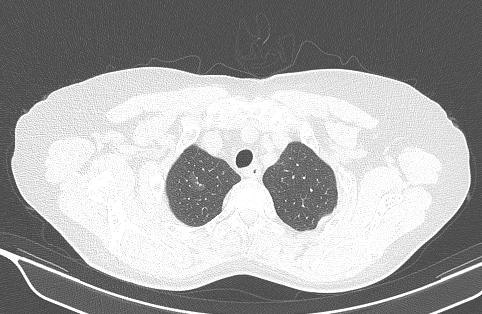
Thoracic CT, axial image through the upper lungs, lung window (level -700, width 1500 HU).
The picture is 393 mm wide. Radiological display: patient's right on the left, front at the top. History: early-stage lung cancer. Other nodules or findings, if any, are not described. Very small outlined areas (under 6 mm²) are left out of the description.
- Findings: A ground-glass nodule is seen in the upper right lung, surrounded by aerated lung; it measures about 16 x 11 mm here.
- Impression: In keeping with the known early-stage lung cancer.